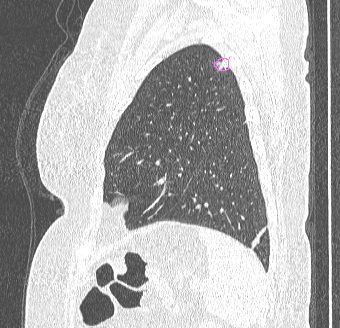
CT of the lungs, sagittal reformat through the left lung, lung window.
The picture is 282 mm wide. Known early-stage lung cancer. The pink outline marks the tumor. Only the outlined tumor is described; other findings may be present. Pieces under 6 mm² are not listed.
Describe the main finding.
A solid nodule is seen in the upper left lung, posteriorly; it measures about 12 x 10 mm here. This is the known early-stage lung cancer.